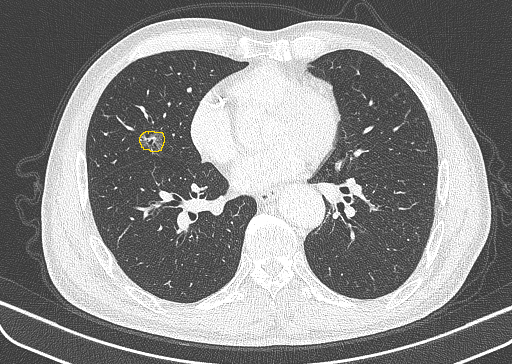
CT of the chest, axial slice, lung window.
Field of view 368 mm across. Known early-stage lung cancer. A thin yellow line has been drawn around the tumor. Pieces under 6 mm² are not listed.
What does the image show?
This slice shows a nodule in the right lung, surrounded by aerated lung, about 1.8 x 1.5 cm. In keeping with the known early-stage lung cancer.